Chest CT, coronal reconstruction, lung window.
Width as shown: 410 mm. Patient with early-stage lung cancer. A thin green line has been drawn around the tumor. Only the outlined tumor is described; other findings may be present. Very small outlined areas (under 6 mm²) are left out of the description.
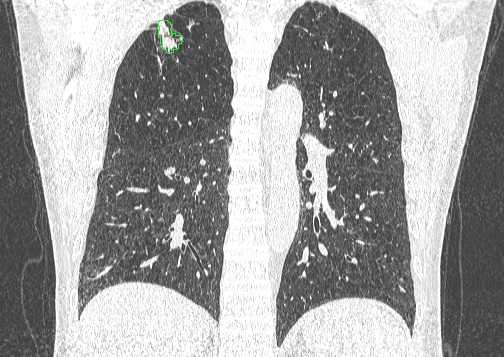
On this image: Solid nodule in the upper right lung, surrounded by aerated lung, about 27 by 18 mm in this plane.
IMPRESSION: This is the known early-stage lung cancer.